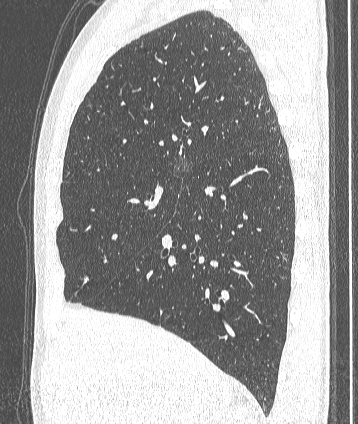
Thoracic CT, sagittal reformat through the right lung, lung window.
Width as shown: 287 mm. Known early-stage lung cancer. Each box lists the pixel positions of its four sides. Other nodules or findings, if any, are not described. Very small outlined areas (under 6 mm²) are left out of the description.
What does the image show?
This plane shows a lesion within the mid right lung, with aerated lung around it, about 20 x 14 mm. This is the known early-stage lung cancer.
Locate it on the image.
Position: left=174, top=156, right=195, bottom=172.